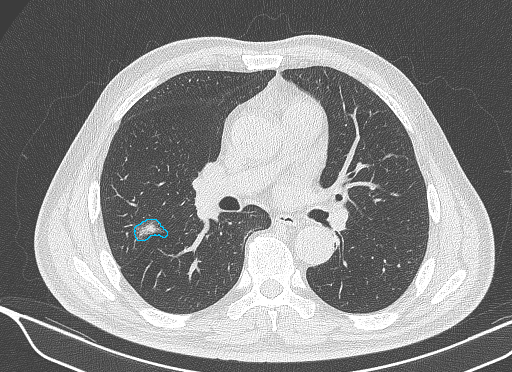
CT of the lungs, transverse slice, lung window (level -600, width 1600 HU).
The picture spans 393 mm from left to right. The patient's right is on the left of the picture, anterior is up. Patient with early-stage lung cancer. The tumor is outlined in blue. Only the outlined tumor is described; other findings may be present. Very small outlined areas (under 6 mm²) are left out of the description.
On this image: This slice shows a nodule in the mid right lung, surrounded by aerated lung, about 2.5 x 1.8 cm.
IMPRESSION: This is the known early-stage lung cancer.